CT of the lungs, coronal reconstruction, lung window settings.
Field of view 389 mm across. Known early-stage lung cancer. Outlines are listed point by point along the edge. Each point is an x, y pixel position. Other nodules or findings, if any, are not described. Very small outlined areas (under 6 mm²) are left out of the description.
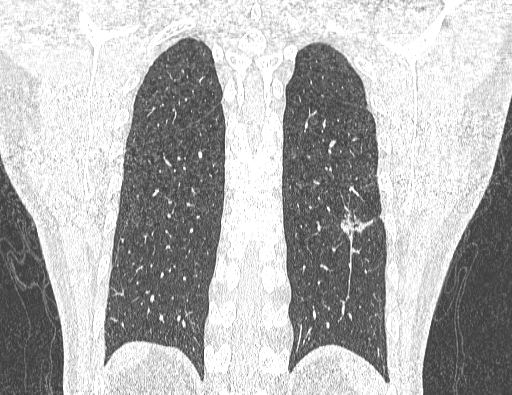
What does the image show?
Nodule in the left lung, surrounded by aerated lung, about 2.5 x 1.8 cm in this plane. In keeping with the known early-stage lung cancer.
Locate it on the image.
Its edge follows 348,213 358,218 361,218 362,220 364,218 366,220 371,220 371,225 365,231 359,231 357,233 354,233 352,236 349,236 347,233 346,235 344,235 342,233 341,227 342,216 347,215.